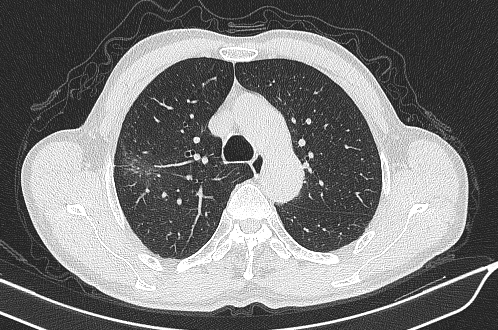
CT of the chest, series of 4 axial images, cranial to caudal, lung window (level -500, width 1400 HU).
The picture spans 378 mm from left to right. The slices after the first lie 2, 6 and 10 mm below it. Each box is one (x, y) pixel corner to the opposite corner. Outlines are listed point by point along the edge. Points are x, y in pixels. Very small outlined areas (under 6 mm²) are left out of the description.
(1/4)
This slice shows a lesion in the upper right lung, surrounded by aerated lung, about 16 x 13 mm. This slice lies near the upper end of the tumor. Its edge follows 132,151 135,153 136,157 143,163 141,166 138,164 136,165 135,166 136,169 134,171 127,164 128,162 127,159 131,155 130,153.
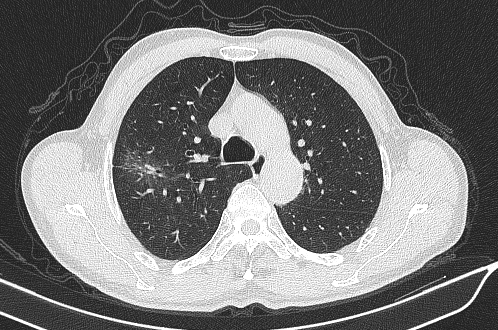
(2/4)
The lesion measures about 27 by 18 mm here. Outline: 132,150 135,151 136,155 141,160 145,162 148,160 150,163 158,167 158,170 153,177 144,173 144,176 140,178 138,175 142,172 141,170 137,169 133,172 127,166 126,159.
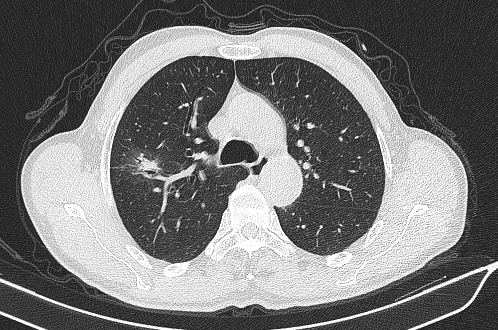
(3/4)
Mass within the right lung, with aerated lung around it, about 3.1 x 2.1 cm in this plane. Location on the image: (127, 149) to (165, 177).
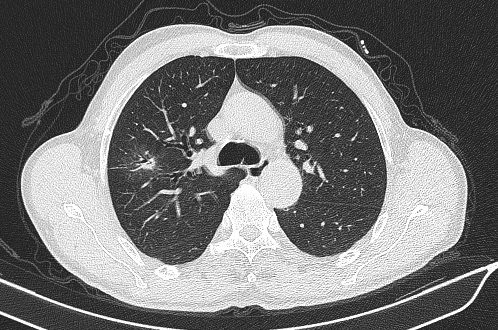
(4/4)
The outlined tumor is cut in two separate parts on this slice. The tumor lies within the right lung, with aerated lung around it. Part 1 measures about 22 x 16 mm. Part 2 measures about 5 by 5 mm. Part 1. Position: (134, 153) to (158, 173). Part 2. Location on the image: (160, 166) to (165, 172).
Summary: Mass measuring 31 x 21 mm on its widest slice and 15 mm from top to bottom, volume about 3.5 mL. Primary lung cancer should be considered.